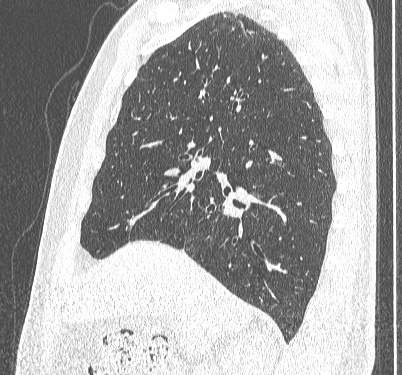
CT of the lungs, sagittal reformatted image of the right lung, lung window settings.
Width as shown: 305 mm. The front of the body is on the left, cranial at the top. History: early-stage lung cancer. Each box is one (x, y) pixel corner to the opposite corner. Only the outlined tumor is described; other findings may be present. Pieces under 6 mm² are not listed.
{"findings": "This plane shows a nodule within the right lung, with aerated lung around it, toward the front, about 9 by 8 mm. This plane passes near the tumor's edge.", "position": "Its bounding box is (131, 213) to (140, 223)."}